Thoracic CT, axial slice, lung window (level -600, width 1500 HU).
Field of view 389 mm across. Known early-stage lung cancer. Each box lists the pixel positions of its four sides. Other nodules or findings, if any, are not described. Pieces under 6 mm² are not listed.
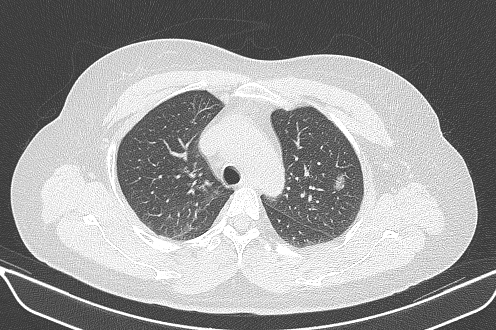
Findings: Nodule in the upper left lung, surrounded by aerated lung, about 13 x 10 mm in this plane. Position: left=334, top=175, right=345, bottom=190.
Summary: This is the known early-stage lung cancer.